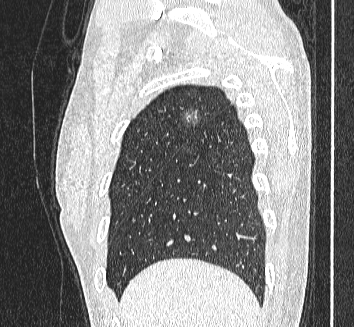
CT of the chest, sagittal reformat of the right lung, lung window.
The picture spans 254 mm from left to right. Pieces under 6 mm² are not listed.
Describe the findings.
This plane shows a nodule in the mid right lung, surrounded by aerated lung, about 1.6 x 1.3 cm. Primary lung cancer should be considered.